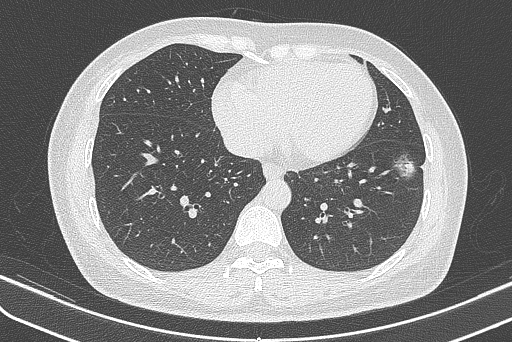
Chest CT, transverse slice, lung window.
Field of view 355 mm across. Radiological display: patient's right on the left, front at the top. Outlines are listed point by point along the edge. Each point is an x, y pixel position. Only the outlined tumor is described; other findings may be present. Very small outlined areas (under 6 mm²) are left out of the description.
Description: There is a nodule in the lower left lung, surrounded by aerated lung, measuring about 19 x 17 mm on this slice. Its outline runs through (398, 156) (404, 156) (412, 161) (415, 168) (414, 177) (405, 177) (403, 180) (402, 177) (400, 179) (396, 179) (396, 173) (398, 170) (395, 169) (393, 165) (395, 163) (394, 160).
Impression: Suspicious for primary lung cancer.